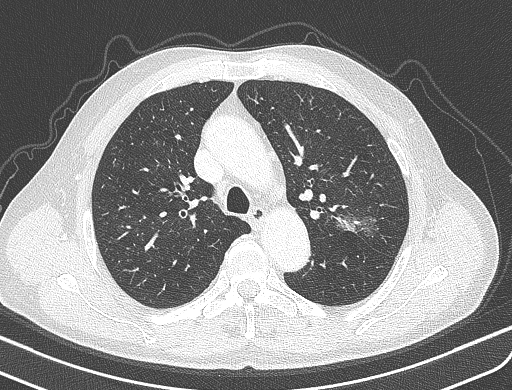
CT of the chest, axial image through the upper lungs, lung window settings.
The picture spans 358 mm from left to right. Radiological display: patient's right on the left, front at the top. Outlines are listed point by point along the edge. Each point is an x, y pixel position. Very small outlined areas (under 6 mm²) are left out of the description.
Findings: There is a mass in the upper left lung, surrounded by aerated lung, measuring about 30 by 17 mm on this slice. Outline: 348,215 353,215 357,220 369,220 372,216 375,216 379,219 379,221 375,224 377,227 376,233 351,234 348,231 340,231 337,226 337,223 345,219.
IMPRESSION: Primary lung cancer should be considered.